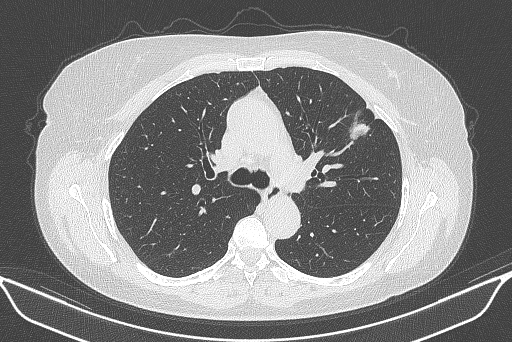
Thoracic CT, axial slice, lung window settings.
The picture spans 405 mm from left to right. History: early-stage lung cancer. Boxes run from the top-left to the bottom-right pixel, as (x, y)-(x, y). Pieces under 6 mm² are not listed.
A lesion is seen in the left lung, surrounded by aerated lung, toward the front; it measures about 20 by 19 mm here. The tumor is larger on the slices below. Position: (349, 116)-(371, 140).